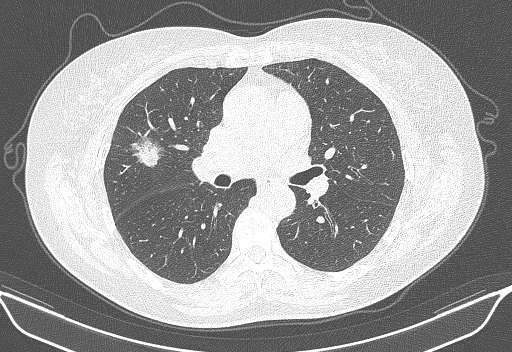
Chest CT, axial slice at the level of the middle lung zones, lung window settings.
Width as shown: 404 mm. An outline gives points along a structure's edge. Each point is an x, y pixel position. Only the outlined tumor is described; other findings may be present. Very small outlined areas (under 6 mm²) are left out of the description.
Nodule in the mid right lung, surrounded by aerated lung, about 27 by 25 mm in this plane. Its outline runs through 142,137 144,138 147,137 152,140 157,141 161,145 163,154 159,158 158,162 153,168 147,169 144,168 143,166 144,164 138,162 139,158 136,156 135,152 133,151 131,147 132,143 137,142. Primary lung cancer should be considered.